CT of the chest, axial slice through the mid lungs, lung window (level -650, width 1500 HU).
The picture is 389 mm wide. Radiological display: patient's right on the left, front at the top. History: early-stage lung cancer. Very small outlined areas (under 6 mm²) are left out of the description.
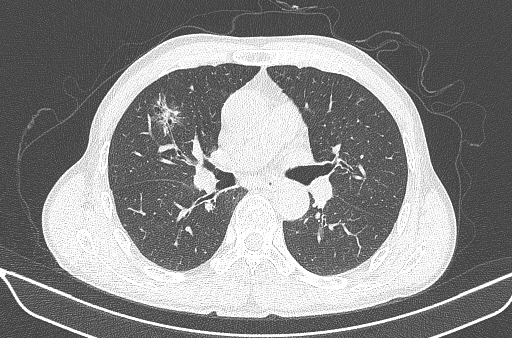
Mass within the mid right lung, with aerated lung around it, toward the front, about 3.1 x 2.4 cm in this plane. This is the known early-stage lung cancer.